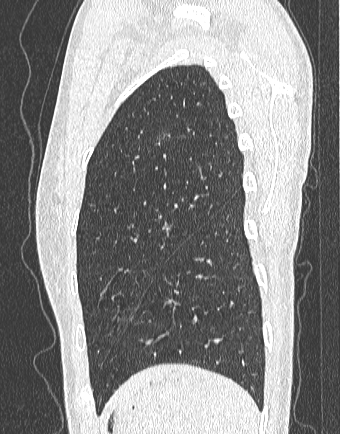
Thoracic CT, sagittal reformat through the left lung, lung window settings.
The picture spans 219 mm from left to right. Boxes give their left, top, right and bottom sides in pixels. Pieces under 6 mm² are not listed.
Description: Nodule in the left lung, surrounded by aerated lung, about 7 x 6 mm in this plane. Only the margin of the tumor lies in this plane. Location on the image: left=157, top=135, right=165, bottom=142.